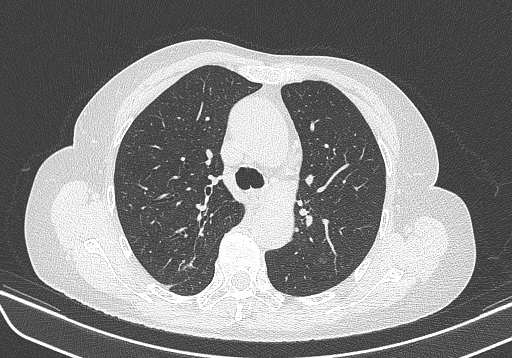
CT of the lungs, series of 7 axial images, cranial to caudal, lung window.
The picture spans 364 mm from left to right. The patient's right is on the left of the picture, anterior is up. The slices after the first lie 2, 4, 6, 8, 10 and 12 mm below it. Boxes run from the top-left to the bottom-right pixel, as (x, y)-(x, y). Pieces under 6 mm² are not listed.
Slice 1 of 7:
A nodule is seen within the left lung, with aerated lung around it, posteriorly; it measures about 9 x 7 mm here. This slice lies near the upper end of the tumor. Position: (319, 254)-(327, 265).
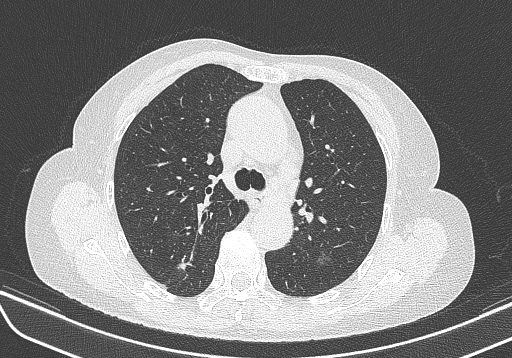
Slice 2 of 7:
At this level it is about 15 x 12 mm. It lies within (315, 248)-(331, 267).
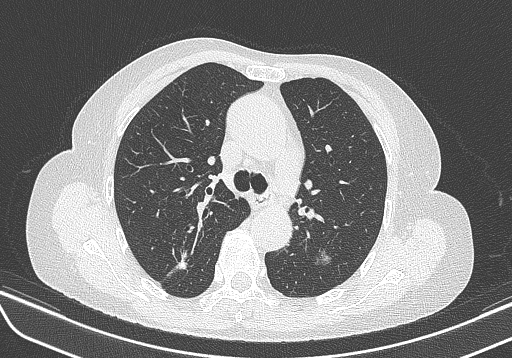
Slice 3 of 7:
It measures about 1.5 x 1.3 cm on this slice. Position: (314, 248)-(331, 267).
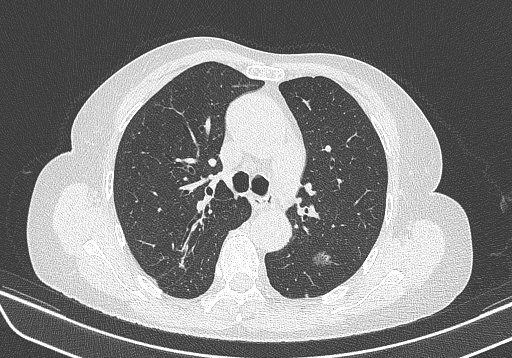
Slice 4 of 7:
The nodule measures about 15 x 13 mm here. Position: (311, 250)-(330, 267).
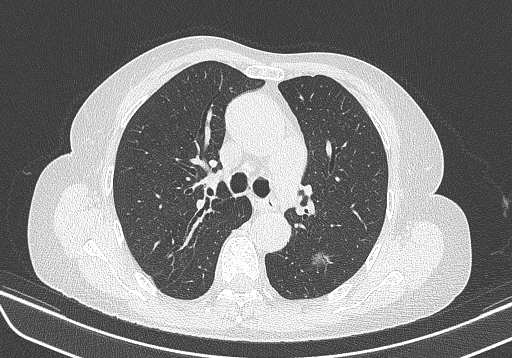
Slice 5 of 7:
It measures about 16 by 12 mm on this slice. Its bounding box is (309, 252)-(330, 267).
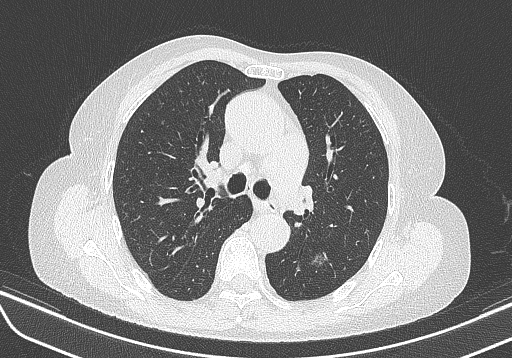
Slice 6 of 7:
Nodule in the mid left lung, surrounded by aerated lung, toward the back, about 1.5 x 1.2 cm in this plane. Location on the image: (310, 253)-(329, 268).
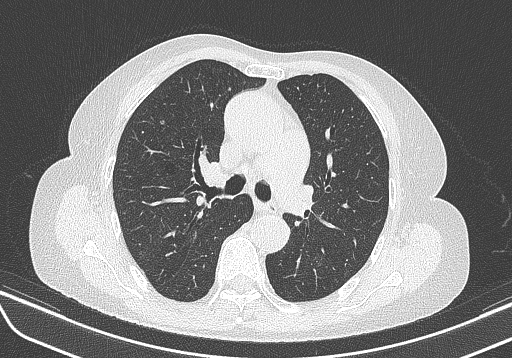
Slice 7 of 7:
At this level it is about 13 by 10 mm. Position: (312, 255)-(328, 268).
IMPRESSION: Nodule measuring 16 x 12 mm on its widest slice and 17 mm from top to bottom, volume about 1.4 mL. Suspicious for primary lung cancer.